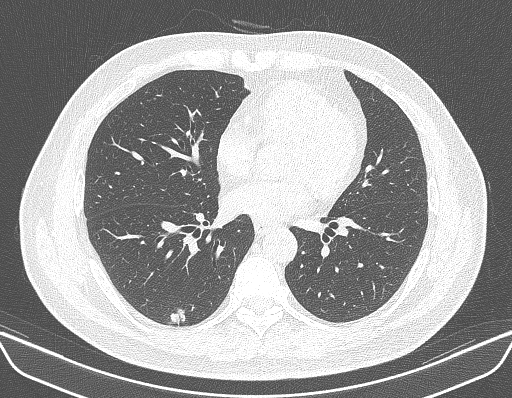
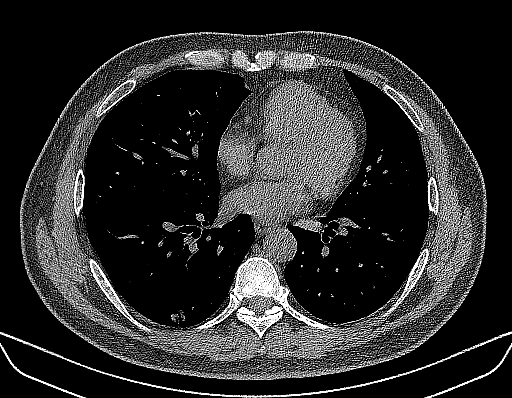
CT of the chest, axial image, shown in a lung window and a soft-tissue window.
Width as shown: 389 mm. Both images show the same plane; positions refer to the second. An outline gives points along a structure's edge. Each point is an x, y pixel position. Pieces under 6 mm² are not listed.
A nodule is seen within the right lung, toward the back; it measures about 1.5 x 1.3 cm here. Outline: 176,308 178,309 181,308 186,311 186,318 180,325 170,321 169,319 170,314. Concerning for primary lung cancer.